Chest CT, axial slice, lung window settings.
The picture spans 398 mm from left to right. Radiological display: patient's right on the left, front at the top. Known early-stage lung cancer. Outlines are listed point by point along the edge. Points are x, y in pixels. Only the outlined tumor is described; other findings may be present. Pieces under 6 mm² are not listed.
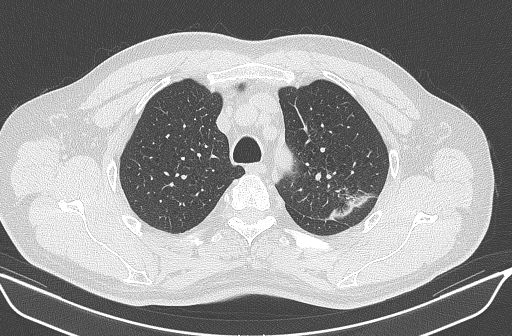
- Findings: Lesion within the upper left lung, with aerated lung around it, toward the back, about 2.2 x 1.5 cm in this plane. The tumor is larger on the slices below.
- Position: Its outline runs through 340,187 348,187 348,193 350,195 353,194 356,196 360,196 360,198 356,198 353,200 355,201 355,205 353,206 347,205 348,200 346,199 345,196 341,196 339,194 336,196 334,194 334,190.